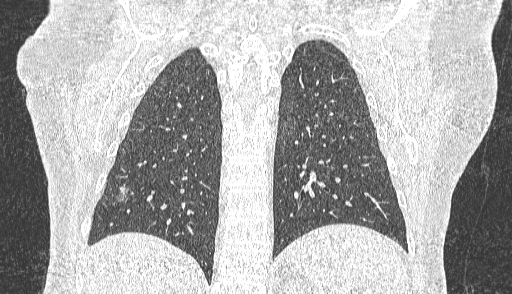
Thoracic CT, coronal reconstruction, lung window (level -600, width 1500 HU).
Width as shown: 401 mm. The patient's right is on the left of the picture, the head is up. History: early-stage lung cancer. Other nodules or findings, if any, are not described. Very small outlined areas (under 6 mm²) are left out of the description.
Findings: A nodule is seen in the lower right lung, surrounded by aerated lung; it measures about 1.7 x 1.2 cm here.
Summary: In keeping with the known early-stage lung cancer.